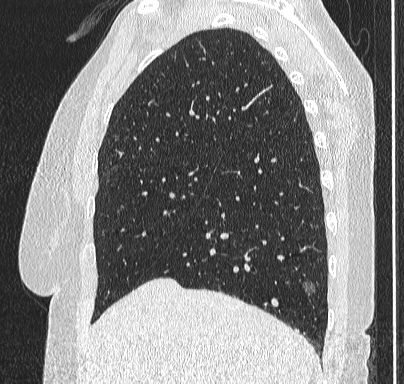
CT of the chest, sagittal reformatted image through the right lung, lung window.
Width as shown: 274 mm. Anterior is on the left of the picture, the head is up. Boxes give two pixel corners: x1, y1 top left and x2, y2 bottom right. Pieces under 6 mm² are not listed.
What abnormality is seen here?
Nodule in the lower right lung, surrounded by aerated lung, posteriorly, about 11 by 10 mm in this plane. Only the margin of the tumor lies in this plane.
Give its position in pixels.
It lies within x1=302 y1=282 x2=316 y2=296.